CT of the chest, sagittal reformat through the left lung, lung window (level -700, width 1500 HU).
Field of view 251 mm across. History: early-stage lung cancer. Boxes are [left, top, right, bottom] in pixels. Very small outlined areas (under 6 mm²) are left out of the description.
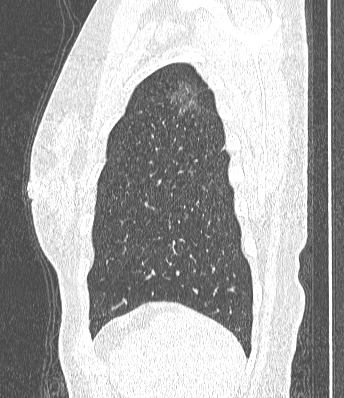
Lesion within the upper left lung, with aerated lung around it, about 2.8 x 2.3 cm in this plane. Position: [171, 82, 204, 109]. In keeping with the known early-stage lung cancer.